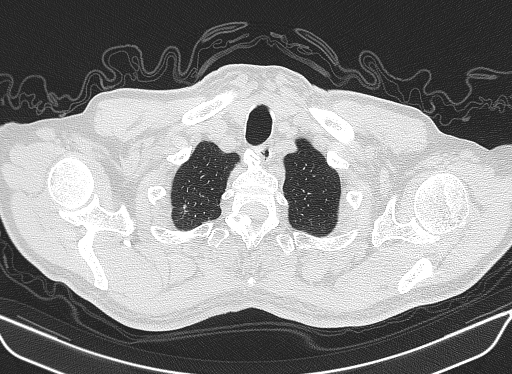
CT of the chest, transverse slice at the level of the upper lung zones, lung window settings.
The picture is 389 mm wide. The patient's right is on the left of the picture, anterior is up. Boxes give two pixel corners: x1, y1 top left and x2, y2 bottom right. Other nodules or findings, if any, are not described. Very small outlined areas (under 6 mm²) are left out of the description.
- Findings: Two separate areas of tumor are outlined on this slice. The tumor lies within the upper right lung, posteriorly. Part 1 measures about 16 by 9 mm. Part 2 measures about 16 by 8 mm. This slice lies near the upper end of the tumor.
- Position: Part 1. Its bounding box is x1=173 y1=193 x2=191 y2=206. Part 2. It lies within x1=178 y1=201 x2=196 y2=215.